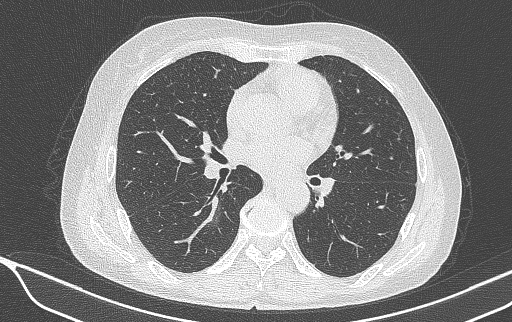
Chest CT, transverse slice, lung window (level -600, width 1600 HU).
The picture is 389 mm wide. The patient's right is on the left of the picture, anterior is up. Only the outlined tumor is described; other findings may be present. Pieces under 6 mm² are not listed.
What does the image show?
There is a nodule within the mid right lung, posteriorly, measuring about 1.6 x 1.4 cm on this slice. The tumor is larger on the slices above.